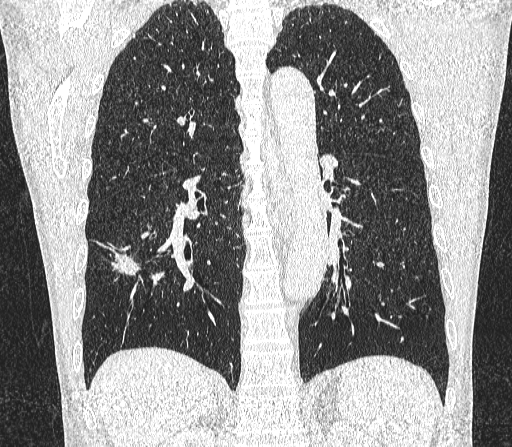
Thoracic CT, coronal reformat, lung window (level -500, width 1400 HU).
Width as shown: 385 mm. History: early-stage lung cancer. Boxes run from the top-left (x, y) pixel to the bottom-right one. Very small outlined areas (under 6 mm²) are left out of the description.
FINDINGS: Solid nodule within the lower right lung, with aerated lung around it, about 2.1 x 1.8 cm in this plane. It lies within (113, 254) to (139, 276).
IMPRESSION: This is the known early-stage lung cancer.